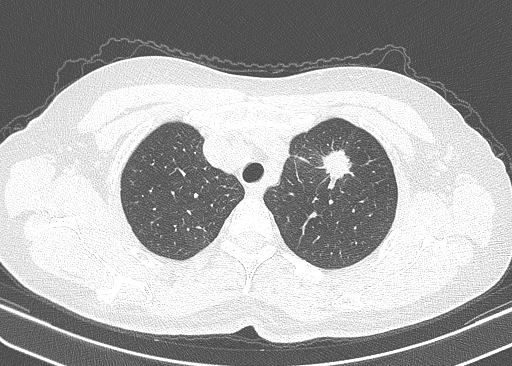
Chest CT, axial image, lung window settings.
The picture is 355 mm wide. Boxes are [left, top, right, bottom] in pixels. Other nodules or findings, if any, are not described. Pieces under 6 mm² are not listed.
FINDINGS: There is a solid nodule within the upper left lung, with aerated lung around it, measuring about 29 x 23 mm on this slice. It lies within [321, 149, 351, 188].
Conclusion: Primary lung cancer should be considered.